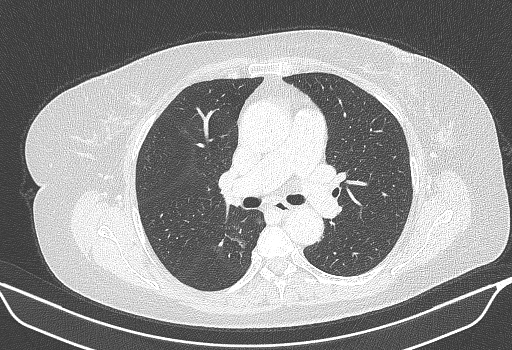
Chest CT, axial image, lung window.
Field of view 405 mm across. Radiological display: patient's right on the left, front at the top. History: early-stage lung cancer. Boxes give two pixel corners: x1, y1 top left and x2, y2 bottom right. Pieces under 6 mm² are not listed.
Findings: There is a lesion within the right lung, posteriorly, measuring about 24 x 17 mm on this slice. This slice lies near the upper end of the tumor. Location on the image: x1=220 y1=229 x2=248 y2=252.